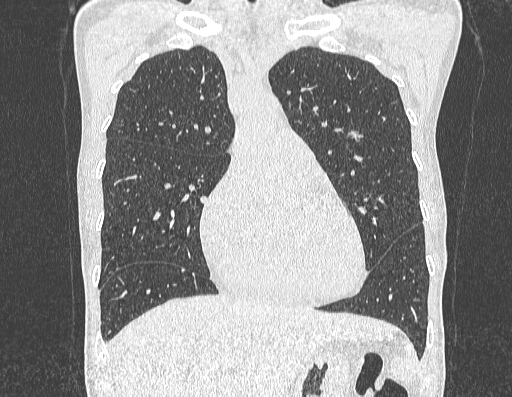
CT of the lungs, coronal reconstruction, lung window (level -600, width 1600 HU).
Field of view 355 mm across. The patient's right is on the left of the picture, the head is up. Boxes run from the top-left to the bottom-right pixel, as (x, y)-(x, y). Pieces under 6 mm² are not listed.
{"findings": "There is a nodule in the mid left lung, surrounded by aerated lung, measuring about 14 by 12 mm on this plane.", "position": "(347, 127)-(366, 143).", "impression": "Concerning for primary lung cancer."}